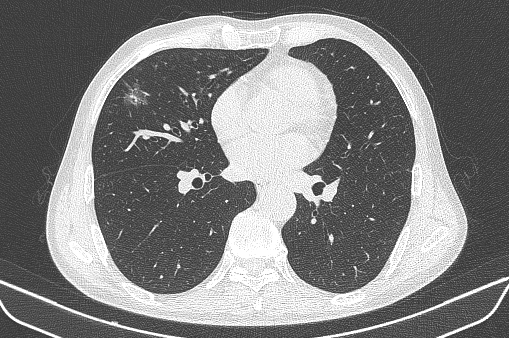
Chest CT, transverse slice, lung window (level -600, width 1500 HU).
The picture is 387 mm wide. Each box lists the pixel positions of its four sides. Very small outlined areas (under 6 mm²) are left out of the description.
Findings: Nodule within the mid right lung, with aerated lung around it, toward the front, about 22 by 20 mm in this plane. Location on the image: left=124, top=83, right=147, bottom=107.
Impression: Primary lung cancer should be considered.